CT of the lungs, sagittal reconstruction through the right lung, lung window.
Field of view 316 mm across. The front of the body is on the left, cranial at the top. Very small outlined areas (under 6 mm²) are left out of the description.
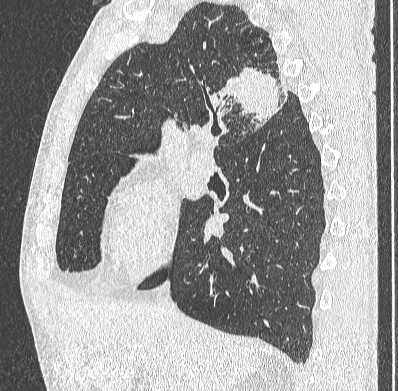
FINDINGS: There is a solid mass within the upper right lung, toward the back, measuring about 46 by 41 mm on this plane.
Impression: Primary lung cancer should be considered.